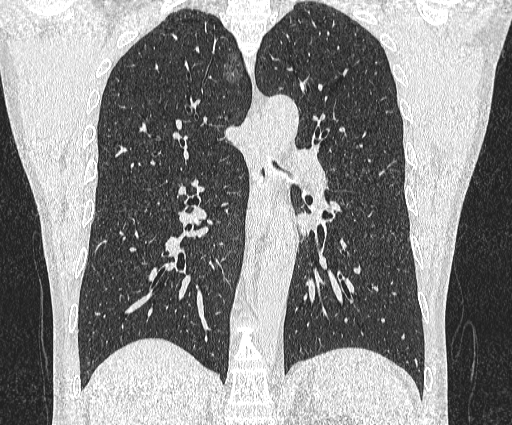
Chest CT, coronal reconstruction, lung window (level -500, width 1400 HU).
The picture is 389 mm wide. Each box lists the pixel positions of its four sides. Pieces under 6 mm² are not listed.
Findings: This plane shows a nodule within the upper right lung, about 24 by 18 mm. Position: left=222, top=54, right=242, bottom=83.
Impression: Suspicious for primary lung cancer.